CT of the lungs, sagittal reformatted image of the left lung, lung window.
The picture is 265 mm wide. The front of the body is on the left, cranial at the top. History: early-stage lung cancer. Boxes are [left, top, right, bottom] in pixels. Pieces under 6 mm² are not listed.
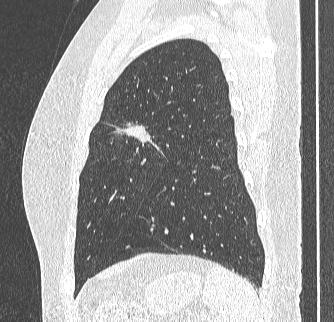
Findings: This plane shows a solid mass in the mid left lung, surrounded by aerated lung, about 30 by 15 mm. Location on the image: [117, 121, 151, 143].
Summary: In keeping with the known early-stage lung cancer.